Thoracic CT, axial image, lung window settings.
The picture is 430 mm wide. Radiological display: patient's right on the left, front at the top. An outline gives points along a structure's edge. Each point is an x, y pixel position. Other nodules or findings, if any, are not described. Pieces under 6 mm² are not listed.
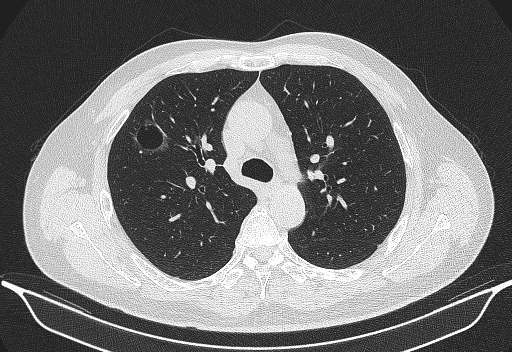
Findings: This slice shows a mass within the right lung, with aerated lung around it, about 3.2 x 2.7 cm. Its outline runs through 147,120 152,121 163,128 167,144 165,149 161,152 155,152 154,151 145,152 137,147 132,139 133,131 141,126.
IMPRESSION: Concerning for primary lung cancer.